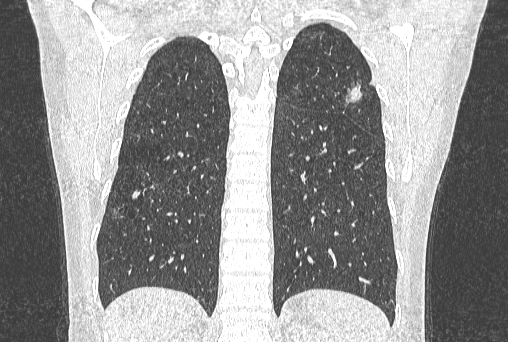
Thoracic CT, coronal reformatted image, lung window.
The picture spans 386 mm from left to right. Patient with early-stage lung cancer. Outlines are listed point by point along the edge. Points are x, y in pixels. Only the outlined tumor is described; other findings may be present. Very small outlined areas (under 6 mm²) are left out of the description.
On this image: There is a nodule within the upper left lung, with aerated lung around it, measuring about 25 x 16 mm on this plane. Outline: (353, 76) (358, 82) (359, 80) (367, 80) (368, 85) (361, 87) (362, 89) (361, 99) (353, 106) (351, 104) (349, 106) (346, 99) (346, 90) (351, 86).
IMPRESSION: In keeping with the known early-stage lung cancer.